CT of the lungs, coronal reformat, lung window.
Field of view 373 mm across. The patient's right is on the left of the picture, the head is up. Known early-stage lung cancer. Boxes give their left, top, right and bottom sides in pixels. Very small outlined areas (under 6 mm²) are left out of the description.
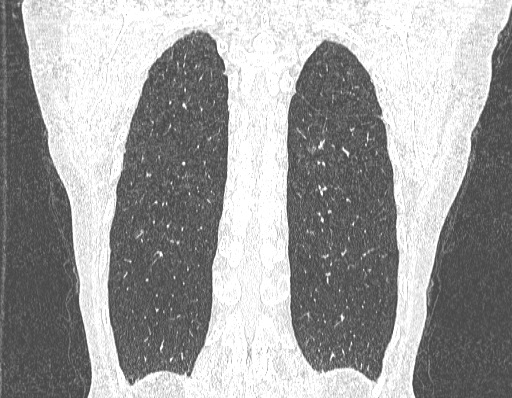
Description: Two separate areas of tumor are outlined on this plane. The tumor lies within the mid left lung, with aerated lung around it. Part 1 measures about 7 by 5 mm. Part 2 measures about 9 x 4 mm. Only the margin of the tumor lies in this plane. Part 1. Location on the image: left=310, top=146, right=316, bottom=154. Part 2. It lies within left=319, top=140, right=324, bottom=151.